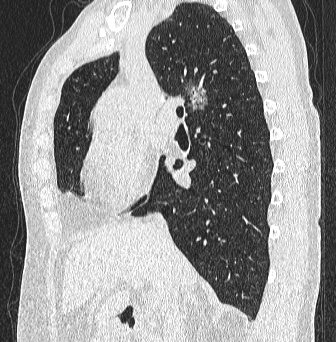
CT of the chest, sagittal reconstruction through the right lung, lung window (level -500, width 1400 HU).
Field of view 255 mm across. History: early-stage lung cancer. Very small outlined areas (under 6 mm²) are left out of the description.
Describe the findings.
This plane shows a nodule within the right lung, with aerated lung around it, about 29 by 21 mm. In keeping with the known early-stage lung cancer.